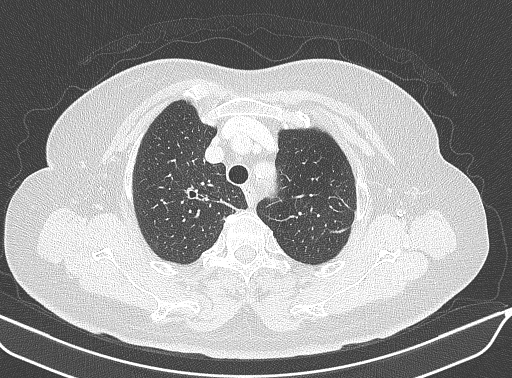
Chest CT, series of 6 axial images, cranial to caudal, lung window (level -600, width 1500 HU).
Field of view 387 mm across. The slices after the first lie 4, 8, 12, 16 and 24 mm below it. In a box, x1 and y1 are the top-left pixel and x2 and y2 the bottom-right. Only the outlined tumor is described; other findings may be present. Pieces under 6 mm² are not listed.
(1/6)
Two separate areas of tumor are outlined on this slice. The tumor lies in the upper left lung, surrounded by aerated lung, toward the back. Part 1 measures about 10 by 6 mm. Part 2 measures about 9 by 7 mm. The tumor is larger on the slices below. Part 1. Position: x1=320 y1=211 x2=326 y2=223. Part 2. It lies within x1=328 y1=214 x2=338 y2=221.
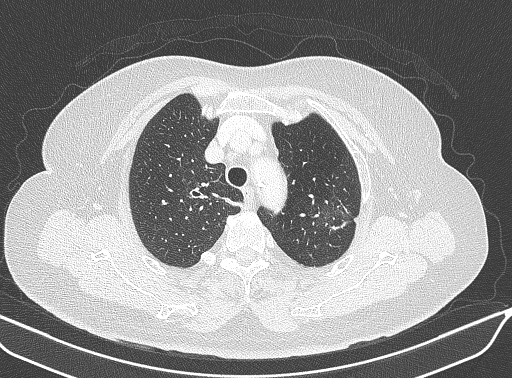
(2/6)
A lesion is seen in the upper left lung, surrounded by aerated lung; it measures about 2.4 x 2.2 cm here. Its bounding box is x1=316 y1=201 x2=346 y2=229.
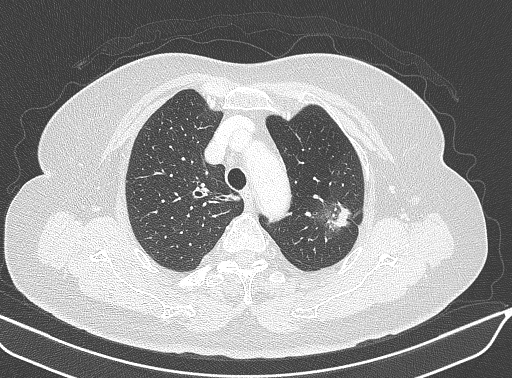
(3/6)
At this level it is about 30 by 28 mm. Position: x1=314 y1=202 x2=351 y2=237.
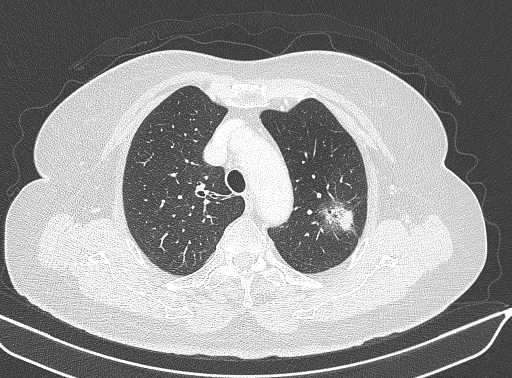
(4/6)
At this level it is about 3.1 x 3.0 cm. Its bounding box is x1=317 y1=197 x2=354 y2=235.
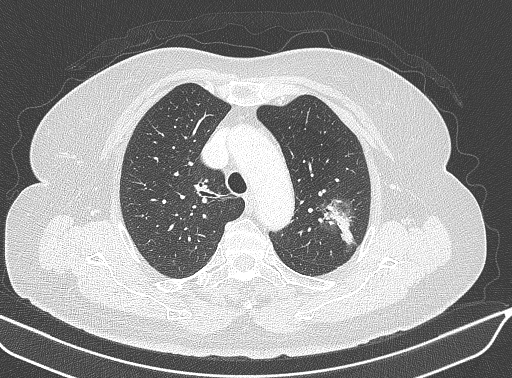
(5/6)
The mass measures about 3.0 x 2.9 cm here. Its bounding box is x1=319 y1=195 x2=355 y2=234.
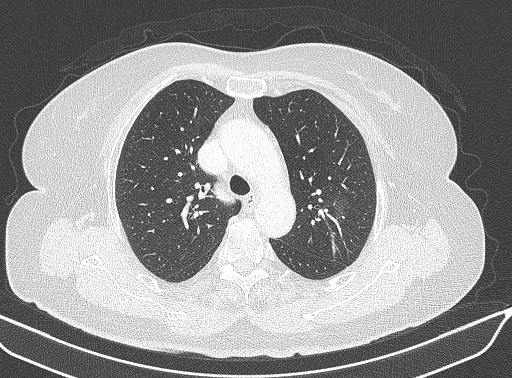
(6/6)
It measures about 22 x 16 mm on this slice. This slice lies near the lower end of the tumor. Its bounding box is x1=325 y1=197 x2=349 y2=218.
Impression: The mass measures 31 x 30 mm at its widest and spans 29 mm craniocaudally. Concerning for primary lung cancer.